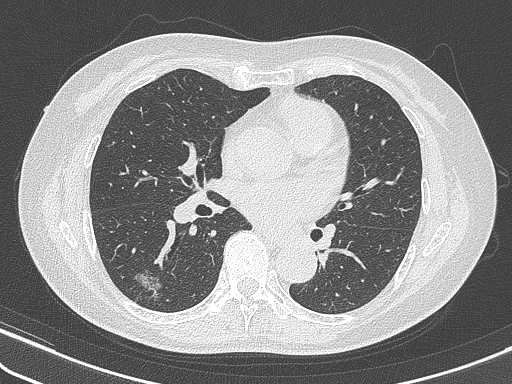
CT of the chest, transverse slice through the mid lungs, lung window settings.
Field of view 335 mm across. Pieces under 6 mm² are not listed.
Description: A nodule is seen in the mid right lung, surrounded by aerated lung, posteriorly; it measures about 20 x 11 mm here.
Conclusion: Concerning for primary lung cancer.